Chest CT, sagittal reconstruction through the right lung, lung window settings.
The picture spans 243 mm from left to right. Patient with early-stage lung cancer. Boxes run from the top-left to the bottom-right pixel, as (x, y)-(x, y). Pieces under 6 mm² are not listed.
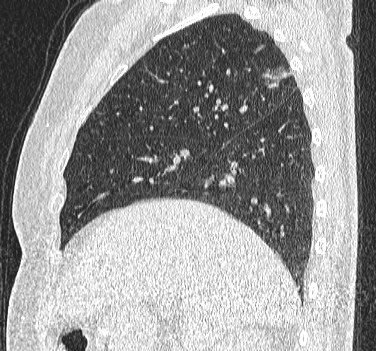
On this image: Nodule in the upper right lung, surrounded by aerated lung, toward the back, about 18 by 16 mm in this plane. Location on the image: (262, 65)-(289, 87).
Conclusion: In keeping with the known early-stage lung cancer.